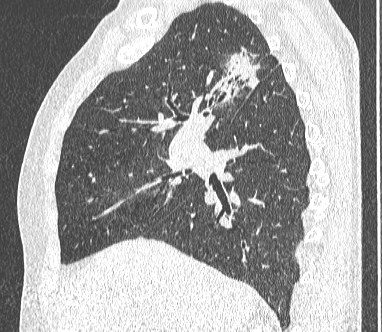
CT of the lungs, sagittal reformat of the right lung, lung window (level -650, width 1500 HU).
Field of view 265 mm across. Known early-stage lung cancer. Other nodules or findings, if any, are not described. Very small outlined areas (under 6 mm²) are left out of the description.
A solid mass is seen in the upper right lung, surrounded by aerated lung; it measures about 46 x 26 mm here. In keeping with the known early-stage lung cancer.